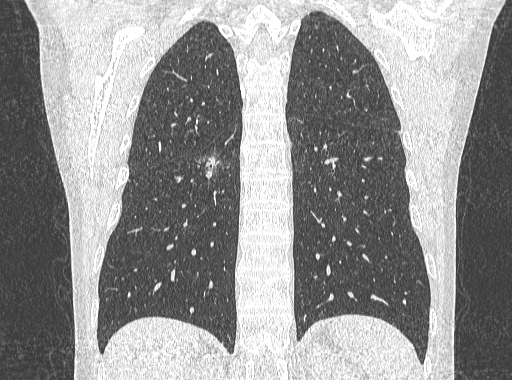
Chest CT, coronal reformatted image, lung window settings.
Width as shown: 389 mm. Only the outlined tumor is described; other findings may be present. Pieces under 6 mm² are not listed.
Description: A nodule is seen in the mid right lung, surrounded by aerated lung; it measures about 23 x 21 mm here.
Conclusion: Primary lung cancer should be considered.